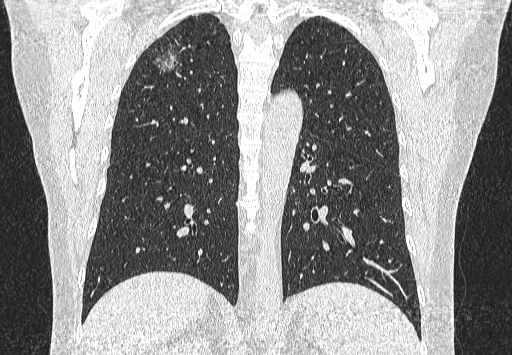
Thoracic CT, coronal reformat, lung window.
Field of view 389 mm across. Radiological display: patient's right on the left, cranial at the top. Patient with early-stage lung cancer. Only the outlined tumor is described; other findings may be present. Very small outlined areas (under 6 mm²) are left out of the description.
{"findings": "A nodule is seen within the upper right lung, with aerated lung around it; it measures about 25 x 19 mm here.", "impression": "In keeping with the known early-stage lung cancer."}